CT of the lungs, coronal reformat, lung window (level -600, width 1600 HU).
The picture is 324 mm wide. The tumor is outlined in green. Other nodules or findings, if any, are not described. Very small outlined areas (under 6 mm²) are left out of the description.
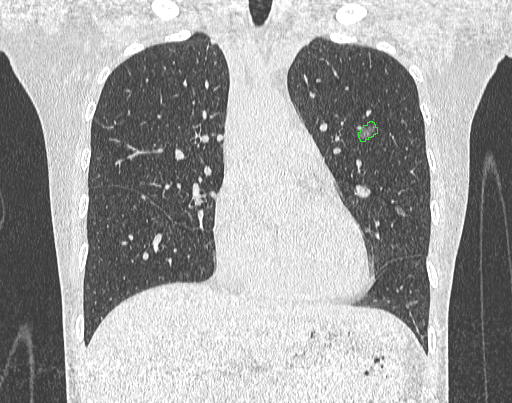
FINDINGS: A nodule is seen in the left lung, surrounded by aerated lung; it measures about 14 by 9 mm here.
Summary: Suspicious for primary lung cancer.